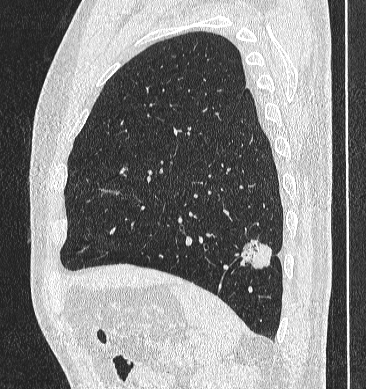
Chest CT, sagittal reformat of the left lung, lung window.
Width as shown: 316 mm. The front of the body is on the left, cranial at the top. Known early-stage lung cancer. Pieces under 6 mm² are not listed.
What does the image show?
There is a mass in the lower left lung, surrounded by aerated lung, toward the back, measuring about 32 by 29 mm on this plane. In keeping with the known early-stage lung cancer.